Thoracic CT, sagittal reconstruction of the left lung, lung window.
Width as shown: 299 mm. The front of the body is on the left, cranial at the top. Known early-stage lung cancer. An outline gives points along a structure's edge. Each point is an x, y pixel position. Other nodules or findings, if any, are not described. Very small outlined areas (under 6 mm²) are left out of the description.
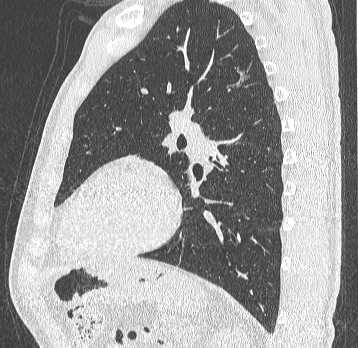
On this image: Nodule within the upper left lung, with aerated lung around it, posteriorly, about 21 x 12 mm in this plane. Its edge follows 240,72 249,74 250,77 248,79 247,83 244,85 239,85 236,88 234,87 230,88 229,84 230,83 233,84 237,81 237,78 239,76.
IMPRESSION: This is the known early-stage lung cancer.